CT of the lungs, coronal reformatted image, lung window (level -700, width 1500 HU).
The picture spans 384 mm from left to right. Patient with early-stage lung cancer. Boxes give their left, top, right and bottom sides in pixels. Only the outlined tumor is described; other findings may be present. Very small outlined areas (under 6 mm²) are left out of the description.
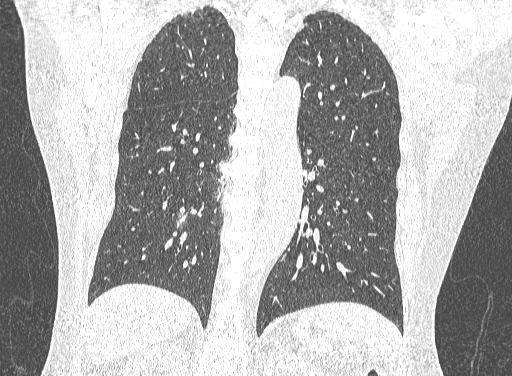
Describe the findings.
Lesion in the upper right lung, about 11 by 8 mm in this plane. Only the margin of the tumor lies in this plane.
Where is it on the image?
Position: left=184, top=7, right=196, bottom=15.